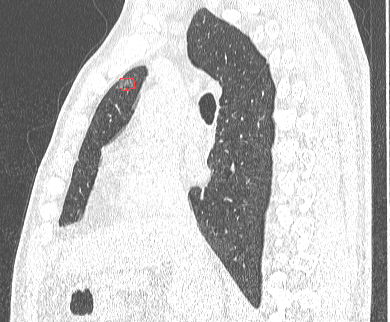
CT of the lungs, sagittal reformat of the right lung, lung window.
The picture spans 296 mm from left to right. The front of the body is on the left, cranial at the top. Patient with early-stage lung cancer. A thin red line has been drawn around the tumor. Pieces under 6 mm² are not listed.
On this image: Nodule in the upper right lung, anteriorly, about 12 by 11 mm in this plane.
Conclusion: This is the known early-stage lung cancer.